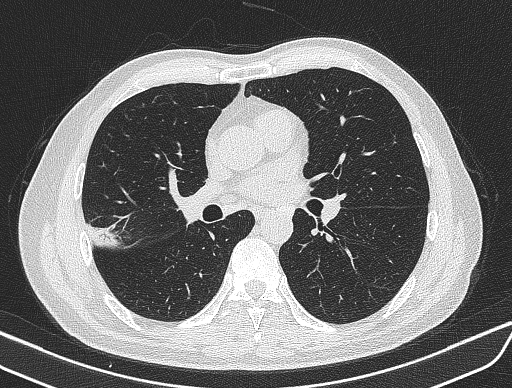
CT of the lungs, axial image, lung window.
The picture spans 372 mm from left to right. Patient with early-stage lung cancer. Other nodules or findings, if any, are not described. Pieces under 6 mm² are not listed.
There is a nodule within the mid right lung, measuring about 26 by 20 mm on this slice. In keeping with the known early-stage lung cancer.